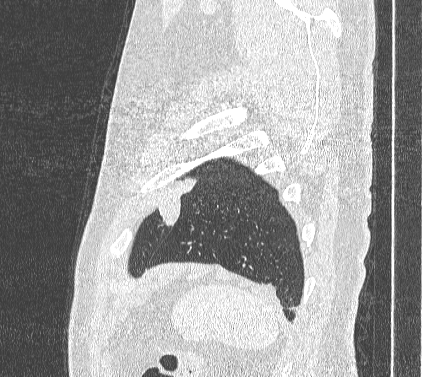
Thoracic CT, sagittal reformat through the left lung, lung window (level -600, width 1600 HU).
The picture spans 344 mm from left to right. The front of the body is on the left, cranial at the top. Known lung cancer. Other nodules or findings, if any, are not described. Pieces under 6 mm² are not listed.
Solid mass in the left lung, about 42 by 32 mm in this plane. In keeping with the known lung cancer.